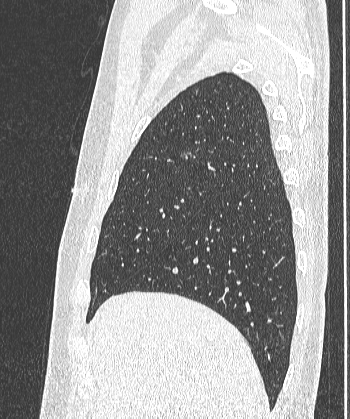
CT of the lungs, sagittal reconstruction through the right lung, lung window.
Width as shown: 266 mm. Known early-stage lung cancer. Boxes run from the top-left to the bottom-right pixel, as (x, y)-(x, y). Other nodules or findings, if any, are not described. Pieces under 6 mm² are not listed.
- Findings: This plane shows a nodule in the mid right lung, surrounded by aerated lung, about 12 by 8 mm.
- Position: It lies within (183, 149)-(194, 161).
- Impression: This is the known early-stage lung cancer.